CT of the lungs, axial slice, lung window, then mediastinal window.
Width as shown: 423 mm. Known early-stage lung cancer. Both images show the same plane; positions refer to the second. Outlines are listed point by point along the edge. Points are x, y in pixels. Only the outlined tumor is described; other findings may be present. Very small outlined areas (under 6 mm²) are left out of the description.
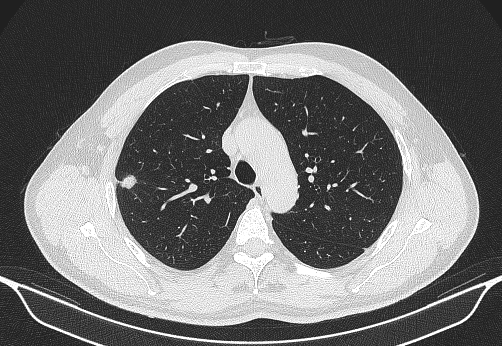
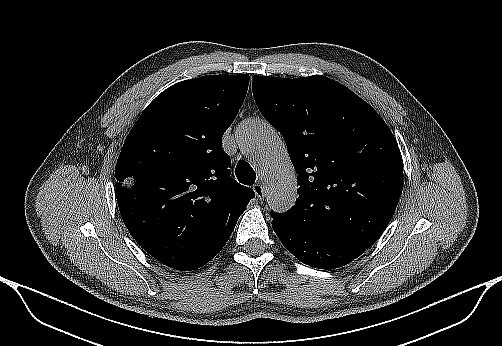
On this image: A solid nodule is seen in the upper right lung, surrounded by aerated lung; it measures about 16 x 12 mm here. Outline: (127, 175) (134, 176) (136, 180) (133, 186) (130, 188) (124, 187) (119, 184) (118, 182) (120, 177) (124, 177).
Summary: This is the known early-stage lung cancer.